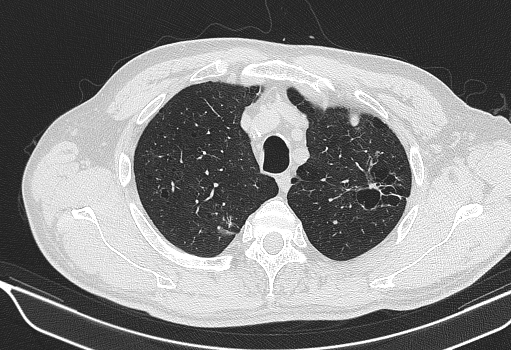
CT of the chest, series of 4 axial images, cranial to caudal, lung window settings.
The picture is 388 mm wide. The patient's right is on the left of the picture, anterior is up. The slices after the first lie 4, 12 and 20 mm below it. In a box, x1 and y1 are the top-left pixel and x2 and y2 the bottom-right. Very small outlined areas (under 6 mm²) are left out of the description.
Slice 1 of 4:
There is a nodule within the upper right lung, toward the back, measuring about 13 x 9 mm on this slice. The tumor is larger on the slices below. Its bounding box is x1=223 y1=216 x2=235 y2=231.
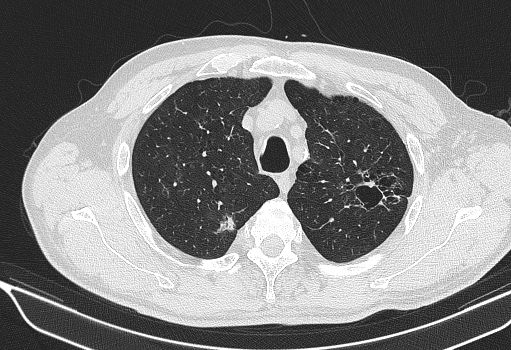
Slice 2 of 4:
The nodule measures about 1.7 x 1.5 cm here. Position: x1=217 y1=214 x2=236 y2=234.
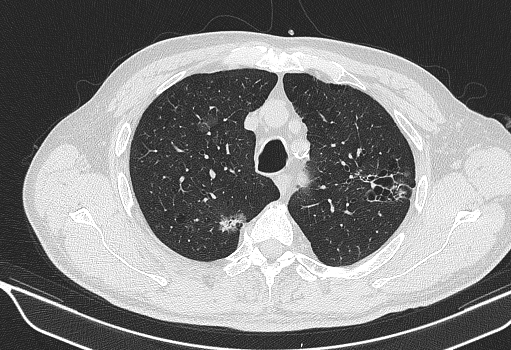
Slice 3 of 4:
The nodule measures about 2.3 x 1.4 cm here. It lies within x1=217 y1=212 x2=245 y2=231.
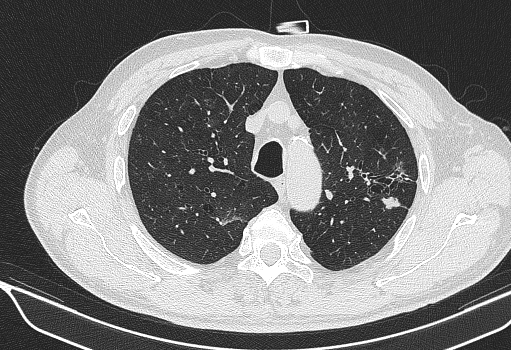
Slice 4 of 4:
At this level it is about 14 x 7 mm. The tumor is larger on the slices above. Position: x1=220 y1=215 x2=236 y2=225.
IMPRESSION: The nodule measures 23 by 14 mm at its widest and spans 24 mm craniocaudally. Concerning for primary lung cancer.